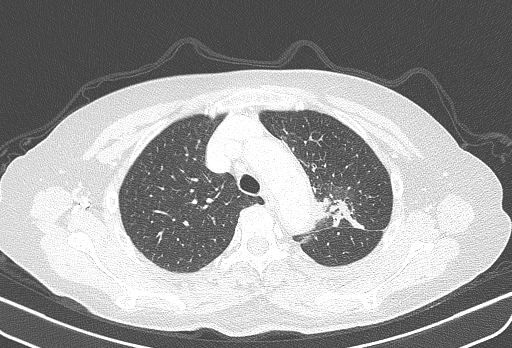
Chest CT, axial image through the upper lungs, lung window (level -650, width 1500 HU).
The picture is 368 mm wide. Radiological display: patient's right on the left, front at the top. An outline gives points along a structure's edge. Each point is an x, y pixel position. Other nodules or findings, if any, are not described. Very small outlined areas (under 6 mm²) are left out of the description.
On this image: A solid lesion is seen in the upper left lung; it measures about 2.8 x 2.2 cm here. Outline: 329,197 341,198 348,203 352,208 351,210 352,212 350,215 343,216 341,218 340,221 341,225 339,227 336,227 334,225 331,216 327,215 322,220 319,219 317,216 315,208 316,204 321,199 325,203 328,202.
Impression: Suspicious for primary lung cancer.